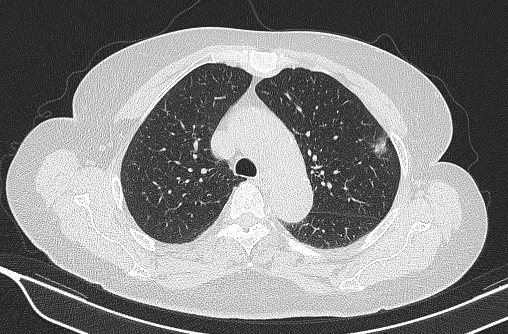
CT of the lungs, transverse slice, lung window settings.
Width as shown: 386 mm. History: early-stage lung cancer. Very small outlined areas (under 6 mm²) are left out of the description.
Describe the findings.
A nodule is seen within the upper left lung, with aerated lung around it; it measures about 16 x 13 mm here. In keeping with the known early-stage lung cancer.